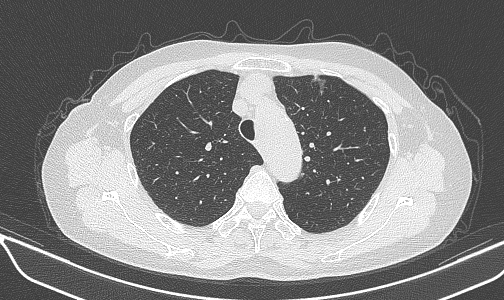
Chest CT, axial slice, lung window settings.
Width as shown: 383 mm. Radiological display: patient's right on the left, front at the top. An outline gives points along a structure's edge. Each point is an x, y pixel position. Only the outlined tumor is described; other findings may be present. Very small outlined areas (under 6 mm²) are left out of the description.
{"findings": "Ground-glass nodule in the upper left lung, surrounded by aerated lung, toward the front, about 1.5 x 1.0 cm in this plane.", "position": "Its outline runs through (315, 77) (320, 80) (322, 79) (325, 81) (326, 83) (325, 92) (320, 92) (315, 88) (314, 84) (312, 85) (310, 83).", "impression": "Concerning for primary lung cancer."}